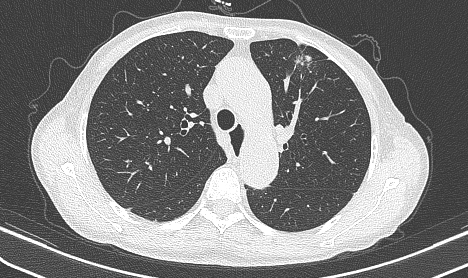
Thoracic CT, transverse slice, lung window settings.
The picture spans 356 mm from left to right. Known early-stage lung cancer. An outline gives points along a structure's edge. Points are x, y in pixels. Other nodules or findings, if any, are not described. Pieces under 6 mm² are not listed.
FINDINGS: Nodule within the left lung, with aerated lung around it, toward the front, about 15 by 14 mm in this plane. Its outline runs through 295,54 300,55 302,57 305,55 304,56 306,58 304,60 306,62 309,62 311,60 309,64 301,68 298,72 295,70 294,63 292,61 294,58 293,56.
Summary: This is the known early-stage lung cancer.